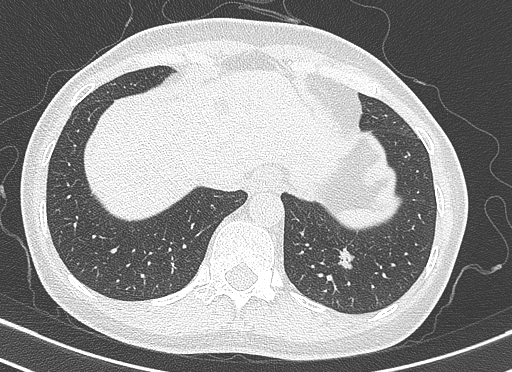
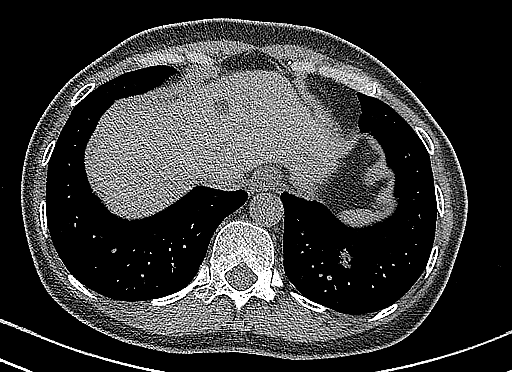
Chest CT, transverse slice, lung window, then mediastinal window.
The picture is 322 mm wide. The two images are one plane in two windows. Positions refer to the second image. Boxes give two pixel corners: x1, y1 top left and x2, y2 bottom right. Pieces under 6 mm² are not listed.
A solid nodule is seen within the lower left lung, with aerated lung around it, toward the back; it measures about 1.4 x 1.1 cm here. Position: x1=337 y1=248 x2=353 y2=269. Suspicious for primary lung cancer.